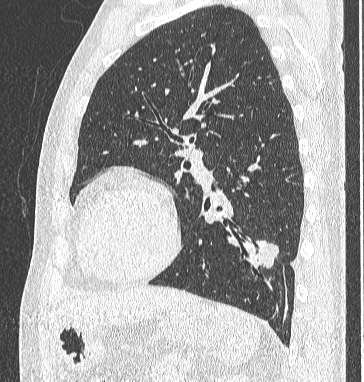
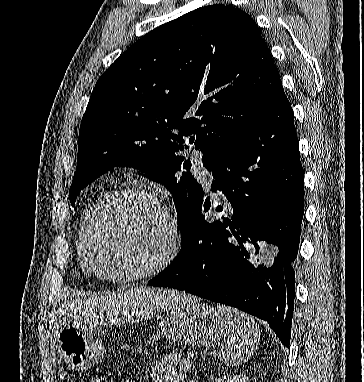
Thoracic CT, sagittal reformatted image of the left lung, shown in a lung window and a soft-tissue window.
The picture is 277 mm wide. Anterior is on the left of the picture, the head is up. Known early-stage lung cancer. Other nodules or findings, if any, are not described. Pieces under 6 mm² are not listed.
FINDINGS: There is a solid nodule in the lower left lung, posteriorly, measuring about 2.6 x 2.3 cm on this plane.
Impression: This is the known early-stage lung cancer.